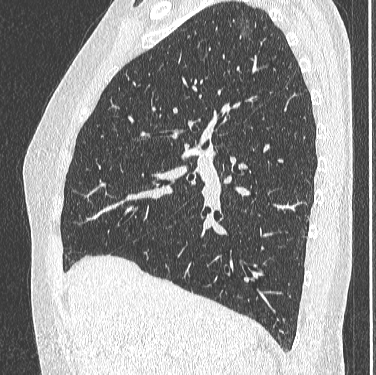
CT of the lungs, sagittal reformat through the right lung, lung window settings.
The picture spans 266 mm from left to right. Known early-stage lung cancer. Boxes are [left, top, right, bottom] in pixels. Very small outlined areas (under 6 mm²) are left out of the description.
- Findings: There is a nodule in the upper right lung, surrounded by aerated lung, measuring about 8 x 5 mm on this plane. Only the margin of the tumor lies in this plane.
- Position: It lies within [240, 25, 246, 36].